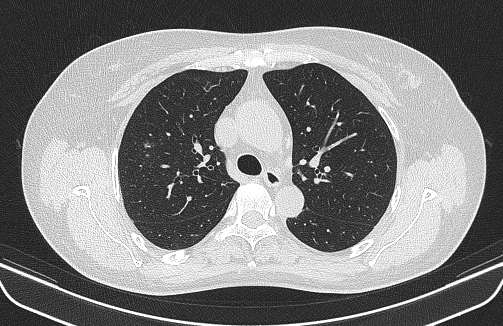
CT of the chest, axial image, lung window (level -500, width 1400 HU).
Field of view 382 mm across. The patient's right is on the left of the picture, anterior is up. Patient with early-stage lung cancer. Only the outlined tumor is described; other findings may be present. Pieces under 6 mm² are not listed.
{"findings": "A nodule is seen within the right lung, with aerated lung around it; it measures about 1.7 x 1.1 cm here.", "impression": "In keeping with the known early-stage lung cancer."}